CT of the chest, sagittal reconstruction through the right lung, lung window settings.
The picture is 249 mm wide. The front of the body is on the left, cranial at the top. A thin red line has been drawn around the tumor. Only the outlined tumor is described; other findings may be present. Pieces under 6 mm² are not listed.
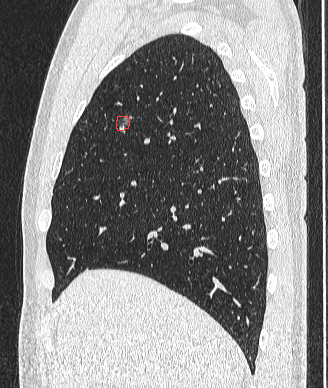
FINDINGS: A nodule is seen within the right lung, with aerated lung around it, toward the front; it measures about 12 x 11 mm here.
IMPRESSION: Concerning for primary lung cancer.